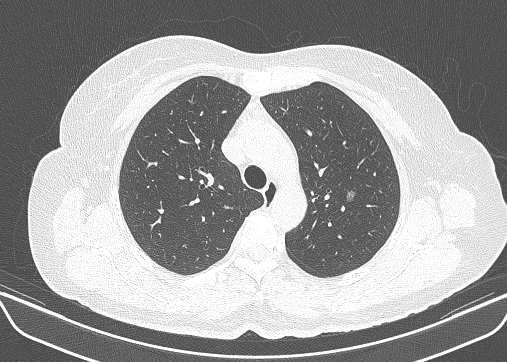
CT of the lungs, transverse slice through the upper lungs, lung window (level -700, width 1500 HU).
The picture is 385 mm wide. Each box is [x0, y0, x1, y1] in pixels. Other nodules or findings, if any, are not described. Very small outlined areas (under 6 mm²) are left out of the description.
- Findings: Nodule within the upper left lung, with aerated lung around it, about 1.3 x 1.0 cm in this plane.
- Position: [345, 187, 357, 202].
- Impression: Suspicious for primary lung cancer.